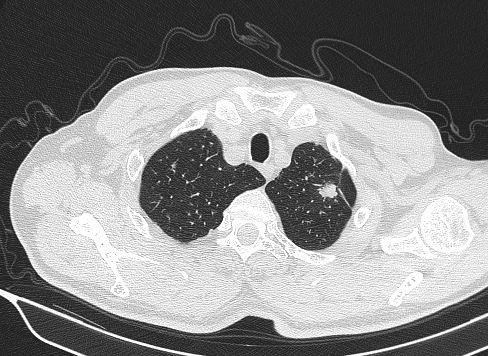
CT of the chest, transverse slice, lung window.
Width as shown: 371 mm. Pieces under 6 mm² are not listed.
On this image: There is a solid nodule within the upper left lung, with aerated lung around it, measuring about 16 x 12 mm on this slice.
Conclusion: Primary lung cancer should be considered.